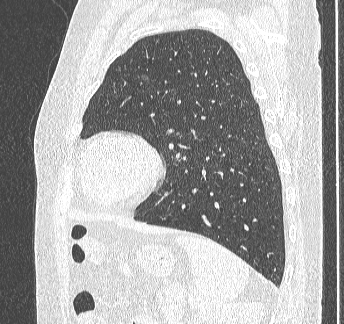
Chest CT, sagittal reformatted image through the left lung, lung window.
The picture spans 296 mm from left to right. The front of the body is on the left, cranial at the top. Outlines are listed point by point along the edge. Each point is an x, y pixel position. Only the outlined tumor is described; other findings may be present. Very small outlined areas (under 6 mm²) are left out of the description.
This plane shows a nodule within the upper left lung, with aerated lung around it, about 14 by 9 mm. Its edge follows 142,72 149,75 149,80 136,78 136,73 141,73. Concerning for primary lung cancer.